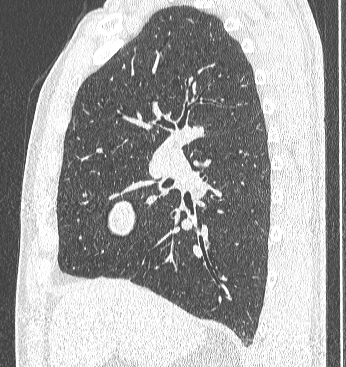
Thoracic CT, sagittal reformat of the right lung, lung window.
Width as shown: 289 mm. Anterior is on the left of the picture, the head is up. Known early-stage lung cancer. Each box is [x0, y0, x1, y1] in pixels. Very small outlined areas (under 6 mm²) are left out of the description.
Findings: Solid nodule in the mid right lung, about 2.0 x 1.8 cm in this plane. Position: [185, 123, 205, 143].
Conclusion: In keeping with the known early-stage lung cancer.